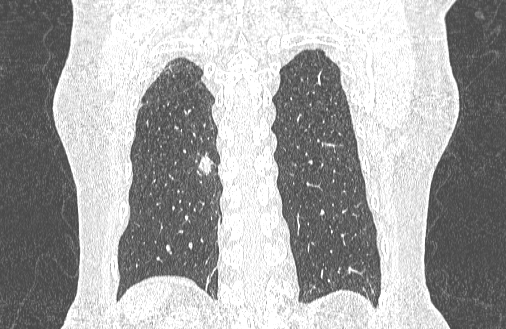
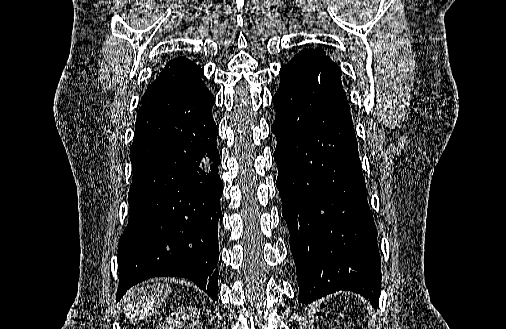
CT of the chest, coronal reconstruction, shown in a lung window and a soft-tissue window.
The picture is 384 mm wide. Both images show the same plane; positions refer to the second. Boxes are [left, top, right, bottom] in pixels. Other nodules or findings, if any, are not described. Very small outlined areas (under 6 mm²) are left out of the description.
Findings: This plane shows a lesion in the right lung, about 15 by 14 mm. This plane passes near the tumor's edge. Its bounding box is [197, 157, 213, 174].